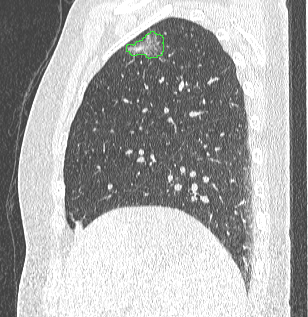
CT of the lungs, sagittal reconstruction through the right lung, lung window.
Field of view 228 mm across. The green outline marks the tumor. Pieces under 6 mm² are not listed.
This plane shows a lesion in the upper right lung, surrounded by aerated lung, about 2.8 x 1.9 cm. Suspicious for primary lung cancer.